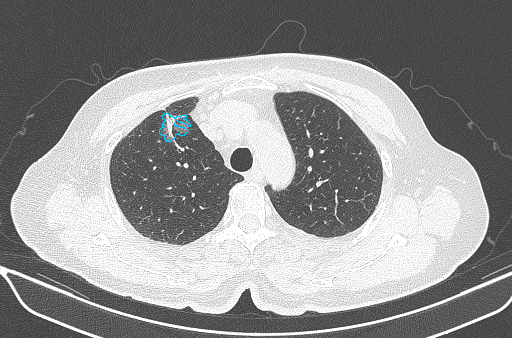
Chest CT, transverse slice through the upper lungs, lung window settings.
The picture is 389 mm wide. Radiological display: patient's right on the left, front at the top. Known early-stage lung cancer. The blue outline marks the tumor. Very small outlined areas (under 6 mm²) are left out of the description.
The outlined tumor is cut in two separate parts on this slice. The tumor lies in the upper right lung, surrounded by aerated lung, toward the front. Part 1 measures about 22 x 18 mm. Part 2 measures about 12 by 6 mm. In keeping with the known early-stage lung cancer.